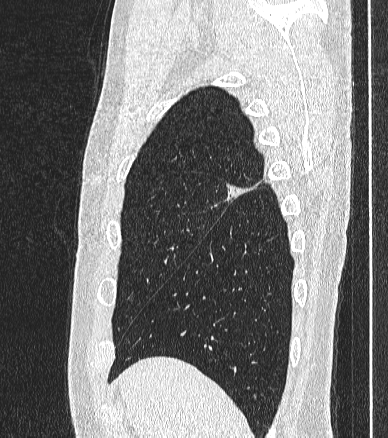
Thoracic CT, sagittal reformat of the right lung, lung window settings.
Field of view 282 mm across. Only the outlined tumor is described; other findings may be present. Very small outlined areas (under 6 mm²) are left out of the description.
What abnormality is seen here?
There is a nodule in the mid right lung, surrounded by aerated lung, measuring about 16 by 11 mm on this plane. Primary lung cancer should be considered.